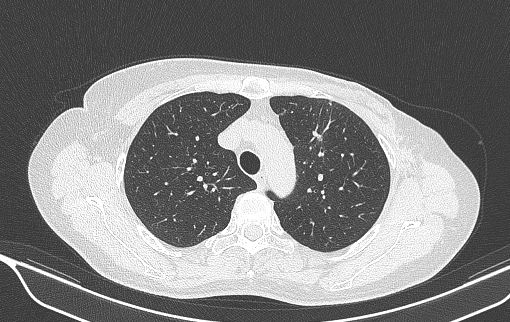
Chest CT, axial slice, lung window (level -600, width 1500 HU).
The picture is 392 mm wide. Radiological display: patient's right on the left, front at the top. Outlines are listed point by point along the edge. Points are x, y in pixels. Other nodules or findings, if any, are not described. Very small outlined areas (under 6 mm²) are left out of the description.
Findings: A nodule is seen within the upper left lung, with aerated lung around it, anteriorly; it measures about 12 by 8 mm here. The tumor is larger on the slices above. Its outline runs through (315, 129) (319, 130) (320, 136) (323, 138) (322, 142) (319, 142) (317, 138) (312, 137) (312, 134).